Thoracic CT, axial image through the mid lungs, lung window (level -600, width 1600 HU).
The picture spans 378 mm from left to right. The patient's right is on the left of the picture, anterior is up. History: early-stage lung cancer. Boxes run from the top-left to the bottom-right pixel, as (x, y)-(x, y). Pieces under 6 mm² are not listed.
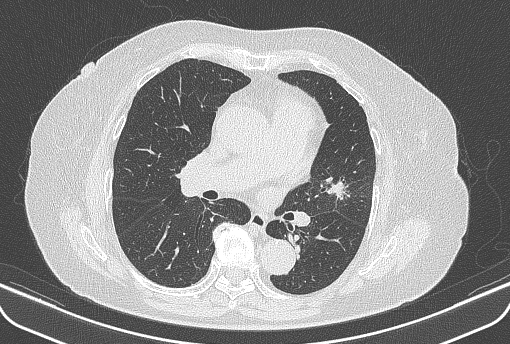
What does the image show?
Solid nodule in the mid left lung, surrounded by aerated lung, about 1.9 x 1.8 cm in this plane. This is the known early-stage lung cancer.
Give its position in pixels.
Its bounding box is (326, 178)-(350, 201).